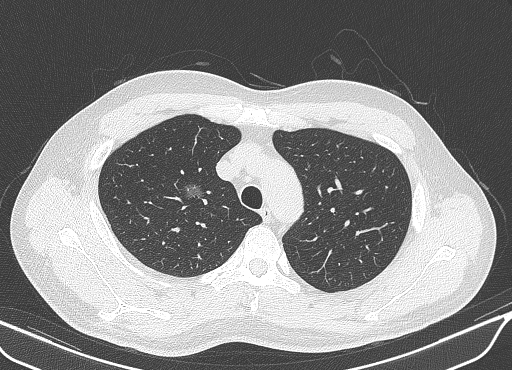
Chest CT, axial slice through the upper lungs, lung window.
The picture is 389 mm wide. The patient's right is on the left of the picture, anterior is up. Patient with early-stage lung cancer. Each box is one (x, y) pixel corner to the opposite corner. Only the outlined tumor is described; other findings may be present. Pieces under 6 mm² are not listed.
Findings: A ground-glass nodule is seen within the upper right lung, with aerated lung around it; it measures about 14 by 12 mm here. Its bounding box is (185, 185) to (201, 197).
Summary: In keeping with the known early-stage lung cancer.